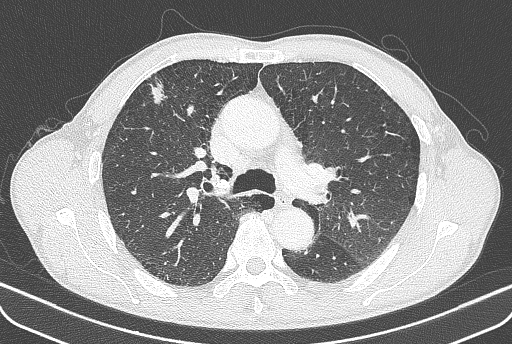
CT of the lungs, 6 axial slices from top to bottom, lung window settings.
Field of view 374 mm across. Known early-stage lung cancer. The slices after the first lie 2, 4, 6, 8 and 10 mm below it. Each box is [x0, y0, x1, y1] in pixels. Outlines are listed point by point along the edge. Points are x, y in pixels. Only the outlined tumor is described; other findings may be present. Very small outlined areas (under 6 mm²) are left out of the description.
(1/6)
There is a solid nodule in the mid right lung, surrounded by aerated lung, toward the front, measuring about 16 x 12 mm on this slice. Position: [150, 83, 164, 104].
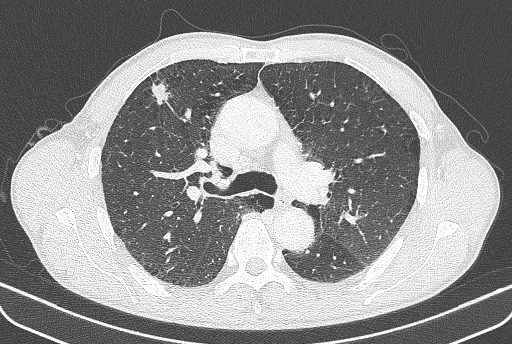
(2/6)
The solid nodule measures about 17 x 14 mm here. Position: [151, 81, 167, 103].
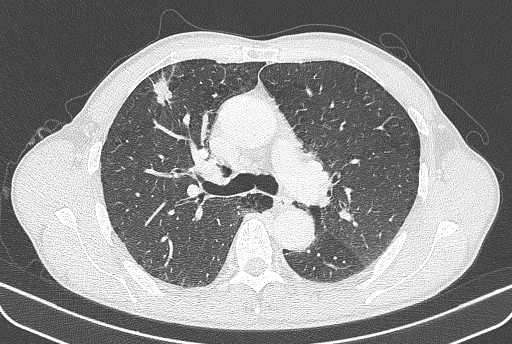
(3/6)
It measures about 20 x 14 mm on this slice. Its bounding box is [153, 77, 171, 104].
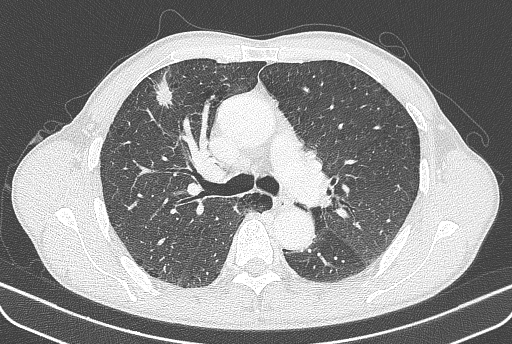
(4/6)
It measures about 23 x 13 mm on this slice. Position: [156, 77, 172, 107].
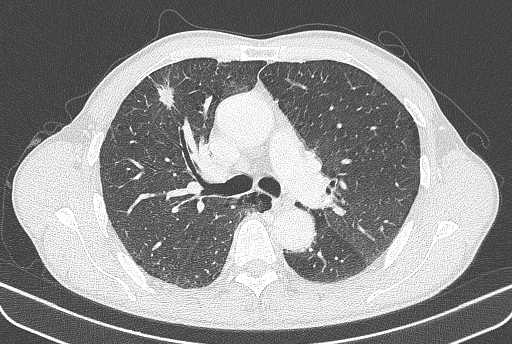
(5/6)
It measures about 23 by 14 mm on this slice. Its bounding box is [156, 78, 174, 108].
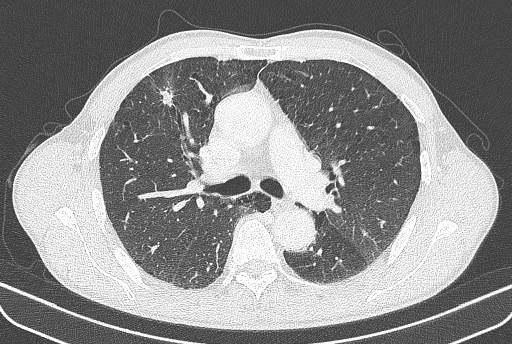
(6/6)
The solid nodule measures about 1.8 x 1.3 cm here. Its edge follows 164,82 164,88 165,89 170,88 173,91 174,101 169,105 163,102 161,95 159,96 156,93 157,90 159,89 161,90 164,88.
Summary: The solid nodule measures 20 x 14 mm at its widest and spans 16 mm craniocaudally. This is the known early-stage lung cancer.